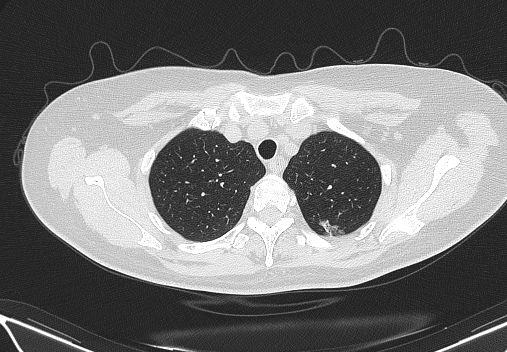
Chest CT, axial slice, lung window (level -500, width 1400 HU).
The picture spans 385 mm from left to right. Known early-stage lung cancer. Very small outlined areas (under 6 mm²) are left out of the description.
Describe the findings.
This slice shows a nodule within the upper left lung, posteriorly, about 2.2 x 1.2 cm. In keeping with the known early-stage lung cancer.